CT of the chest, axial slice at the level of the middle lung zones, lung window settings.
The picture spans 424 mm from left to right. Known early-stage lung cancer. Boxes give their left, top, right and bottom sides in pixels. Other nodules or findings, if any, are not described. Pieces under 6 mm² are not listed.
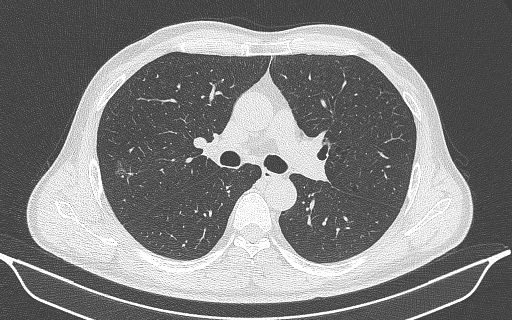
FINDINGS: There is a nodule in the mid right lung, surrounded by aerated lung, measuring about 14 x 9 mm on this slice. Location on the image: left=116, top=160, right=125, bottom=176.
Conclusion: In keeping with the known early-stage lung cancer.